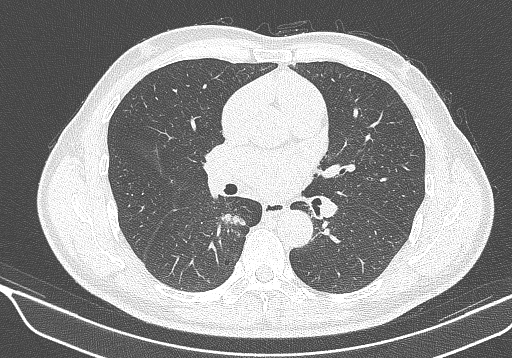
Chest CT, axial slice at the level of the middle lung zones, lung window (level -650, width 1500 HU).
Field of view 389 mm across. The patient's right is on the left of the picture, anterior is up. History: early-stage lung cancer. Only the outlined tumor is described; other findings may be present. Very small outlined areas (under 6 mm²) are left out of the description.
- Findings: A nodule is seen within the mid right lung; it measures about 19 x 13 mm here.
- Impression: This is the known early-stage lung cancer.